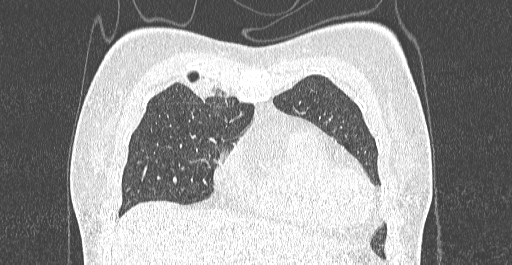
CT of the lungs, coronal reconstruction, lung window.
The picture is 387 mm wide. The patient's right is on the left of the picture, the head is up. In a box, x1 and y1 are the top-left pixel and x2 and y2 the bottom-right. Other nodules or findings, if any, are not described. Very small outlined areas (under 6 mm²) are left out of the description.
Description: A lesion is seen in the mid right lung; it measures about 18 by 14 mm here. This plane passes near the tumor's edge. Position: x1=193 y1=83 x2=213 y2=100.